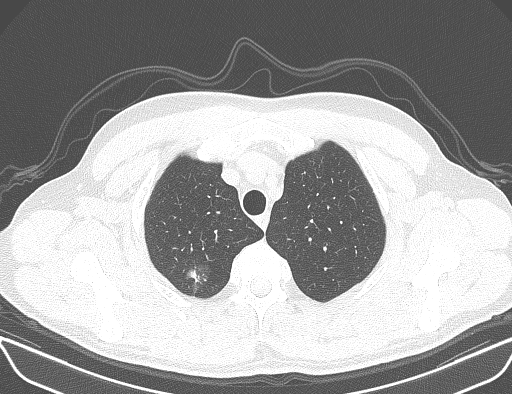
Thoracic CT, transverse slice through the upper lungs, lung window (level -700, width 1500 HU).
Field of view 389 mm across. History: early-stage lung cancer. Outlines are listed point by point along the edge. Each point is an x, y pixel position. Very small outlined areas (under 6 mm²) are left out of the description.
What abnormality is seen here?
Nodule in the upper right lung, surrounded by aerated lung, posteriorly, about 2.0 x 1.8 cm in this plane. This is the known early-stage lung cancer.
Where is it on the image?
Its outline runs through (195, 266) (198, 267) (200, 266) (202, 268) (203, 266) (208, 273) (207, 282) (201, 287) (199, 287) (198, 290) (192, 289) (194, 287) (189, 282) (186, 275) (188, 270) (192, 269).